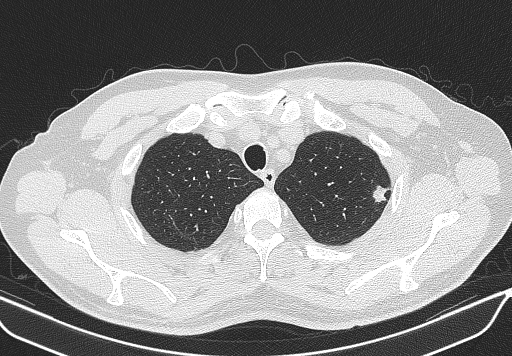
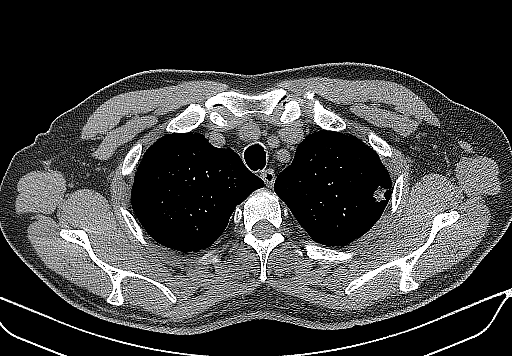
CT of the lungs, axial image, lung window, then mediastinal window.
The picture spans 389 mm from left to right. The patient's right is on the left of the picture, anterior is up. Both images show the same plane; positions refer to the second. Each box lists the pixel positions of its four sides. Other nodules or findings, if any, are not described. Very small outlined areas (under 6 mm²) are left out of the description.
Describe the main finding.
Solid nodule in the upper left lung, surrounded by aerated lung, about 1.3 x 1.1 cm in this plane. Concerning for primary lung cancer.
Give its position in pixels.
Location on the image: left=372, top=186, right=385, bottom=202.